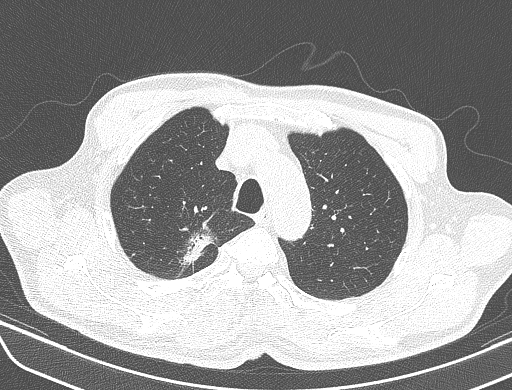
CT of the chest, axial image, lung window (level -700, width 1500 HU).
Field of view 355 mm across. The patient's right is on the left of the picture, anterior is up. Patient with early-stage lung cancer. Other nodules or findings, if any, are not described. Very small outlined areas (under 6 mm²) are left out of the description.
Findings: A mass is seen within the upper right lung, toward the back; it measures about 3.8 x 2.2 cm here.
Conclusion: This is the known early-stage lung cancer.